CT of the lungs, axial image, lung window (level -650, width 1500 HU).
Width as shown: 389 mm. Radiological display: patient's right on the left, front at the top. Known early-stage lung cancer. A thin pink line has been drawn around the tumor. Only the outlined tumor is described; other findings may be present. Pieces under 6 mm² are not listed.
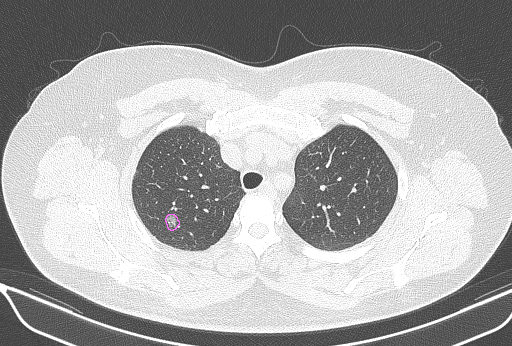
- Findings: A nodule is seen in the upper right lung, surrounded by aerated lung, toward the back; it measures about 12 by 9 mm here.
- Impression: In keeping with the known early-stage lung cancer.